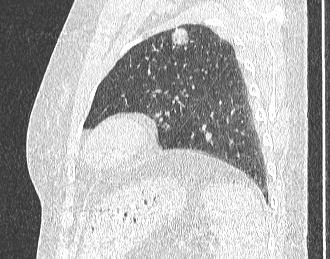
Chest CT, sagittal reformat of the left lung, lung window (level -600, width 1500 HU).
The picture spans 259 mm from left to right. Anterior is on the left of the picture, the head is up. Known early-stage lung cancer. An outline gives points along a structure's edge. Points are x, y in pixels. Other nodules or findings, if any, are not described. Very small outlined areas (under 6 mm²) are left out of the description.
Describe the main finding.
Solid nodule within the upper left lung, about 17 by 14 mm in this plane. This is the known early-stage lung cancer.
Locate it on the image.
Its outline runs through (179, 27) (182, 27) (185, 29) (188, 34) (188, 40) (185, 47) (183, 46) (180, 47) (177, 44) (174, 44) (173, 42) (172, 33).